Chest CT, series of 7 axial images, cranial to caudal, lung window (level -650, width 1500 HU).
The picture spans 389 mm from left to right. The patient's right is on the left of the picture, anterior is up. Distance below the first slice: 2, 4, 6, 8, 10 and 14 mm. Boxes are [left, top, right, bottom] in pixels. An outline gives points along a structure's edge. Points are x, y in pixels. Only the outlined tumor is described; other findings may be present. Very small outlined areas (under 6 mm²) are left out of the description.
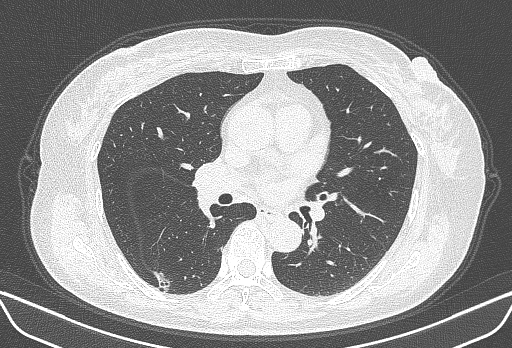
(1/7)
Nodule within the mid right lung, toward the back, about 19 x 9 mm in this plane. Outline: 153,270 161,272 164,275 164,277 168,279 169,286 167,290 164,290 161,288 159,285 159,281 152,274.
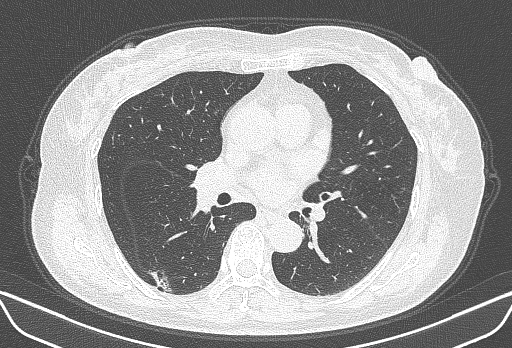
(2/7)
It measures about 2.0 x 1.2 cm on this slice. Location on the image: [147, 270, 169, 289].
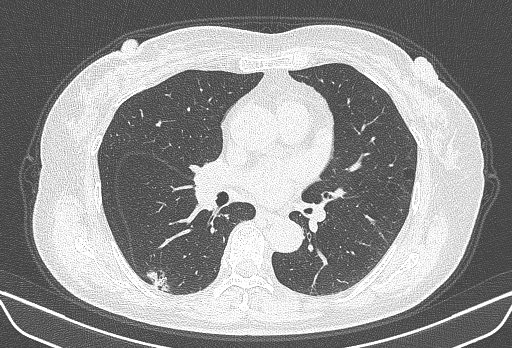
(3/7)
The nodule measures about 21 x 14 mm here. Location on the image: [146, 269, 168, 290].
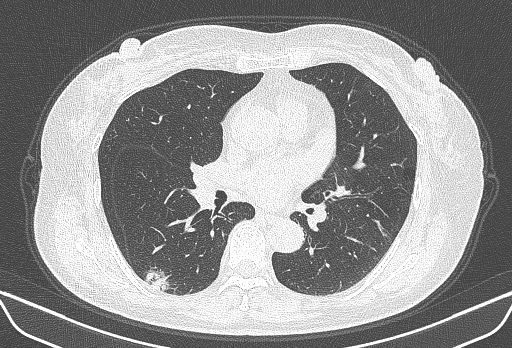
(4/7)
At this level it is about 2.0 x 1.4 cm. It lies within [145, 270, 168, 290].
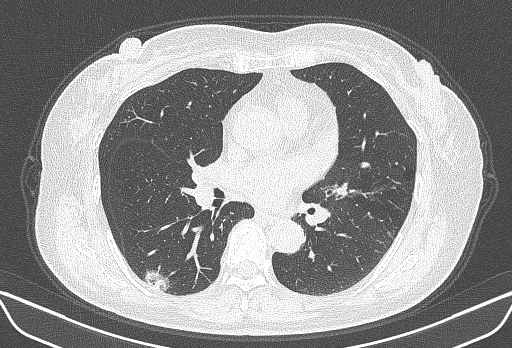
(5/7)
The nodule measures about 22 x 15 mm here. Its bounding box is [144, 269, 169, 291].
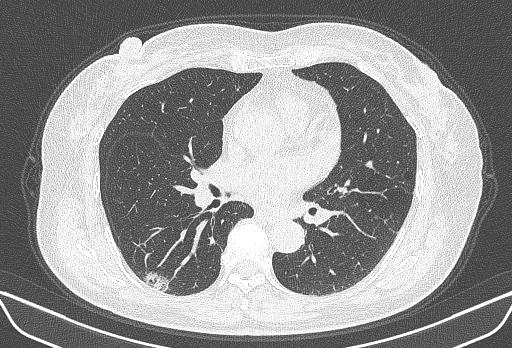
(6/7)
The nodule measures about 21 by 13 mm here. Location on the image: [145, 270, 170, 290].
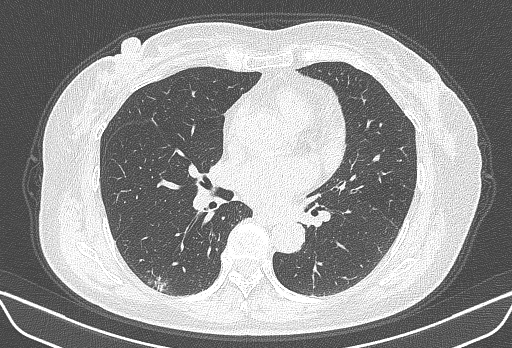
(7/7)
It measures about 15 x 11 mm on this slice. Location on the image: [150, 277, 168, 291].
Conclusion: The nodule measures 22 by 15 mm at its widest and spans 18 mm craniocaudally. Suspicious for primary lung cancer.